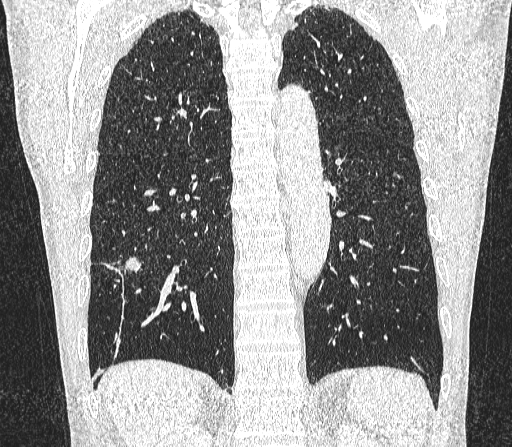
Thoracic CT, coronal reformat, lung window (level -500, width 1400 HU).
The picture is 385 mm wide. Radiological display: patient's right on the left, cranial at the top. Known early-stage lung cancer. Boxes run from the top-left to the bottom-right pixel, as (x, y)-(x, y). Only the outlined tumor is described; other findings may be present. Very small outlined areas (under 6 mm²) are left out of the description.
Findings: There is a nodule within the lower right lung, with aerated lung around it, measuring about 1.6 x 1.5 cm on this plane. Its bounding box is (123, 257)-(140, 273).
Summary: This is the known early-stage lung cancer.